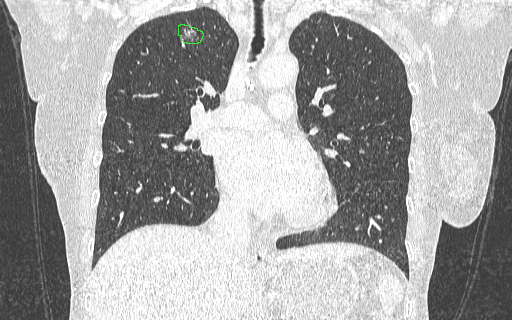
Chest CT, coronal reformat, lung window settings.
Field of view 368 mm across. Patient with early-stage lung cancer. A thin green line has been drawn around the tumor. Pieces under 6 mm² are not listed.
- Findings: Nodule within the upper right lung, with aerated lung around it, about 19 x 13 mm in this plane.
- Impression: In keeping with the known early-stage lung cancer.